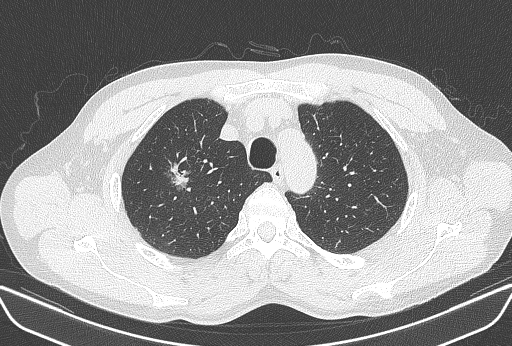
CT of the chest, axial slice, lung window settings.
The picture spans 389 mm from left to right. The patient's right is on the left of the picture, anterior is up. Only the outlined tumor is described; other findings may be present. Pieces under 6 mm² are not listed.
A nodule is seen within the upper right lung, with aerated lung around it; it measures about 20 x 17 mm here. Suspicious for primary lung cancer.